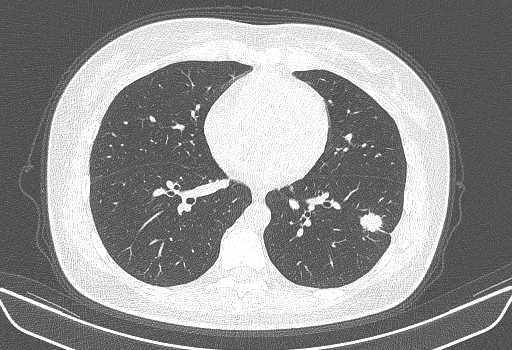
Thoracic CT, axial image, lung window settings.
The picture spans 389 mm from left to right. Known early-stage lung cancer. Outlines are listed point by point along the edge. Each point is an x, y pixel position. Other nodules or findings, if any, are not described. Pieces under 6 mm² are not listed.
Findings: There is a solid nodule in the left lung, surrounded by aerated lung, toward the back, measuring about 2.1 x 1.6 cm on this slice. Its edge follows 372,212 382,217 381,221 383,223 382,225 383,229 381,231 378,230 371,234 362,228 359,222 359,218 362,215 368,213 370,214.
IMPRESSION: In keeping with the known early-stage lung cancer.